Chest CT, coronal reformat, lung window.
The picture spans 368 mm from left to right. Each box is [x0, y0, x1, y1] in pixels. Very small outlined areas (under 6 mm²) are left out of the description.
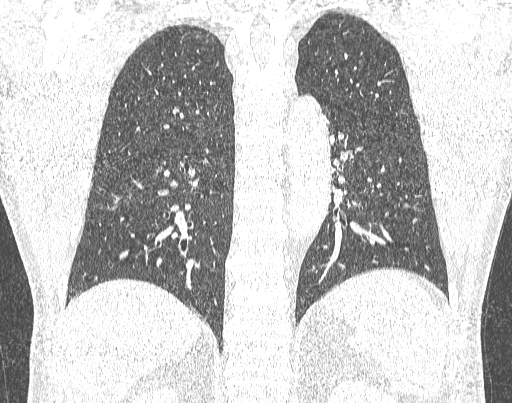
Description: Nodule within the right lung, with aerated lung around it, about 6 by 5 mm in this plane. Only the margin of the tumor lies in this plane. Location on the image: [115, 198, 120, 205].